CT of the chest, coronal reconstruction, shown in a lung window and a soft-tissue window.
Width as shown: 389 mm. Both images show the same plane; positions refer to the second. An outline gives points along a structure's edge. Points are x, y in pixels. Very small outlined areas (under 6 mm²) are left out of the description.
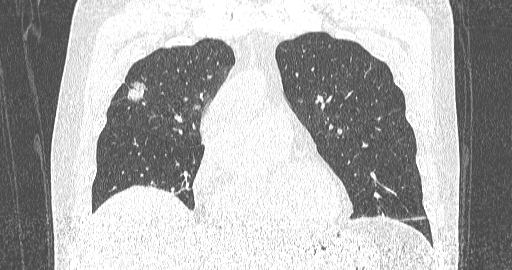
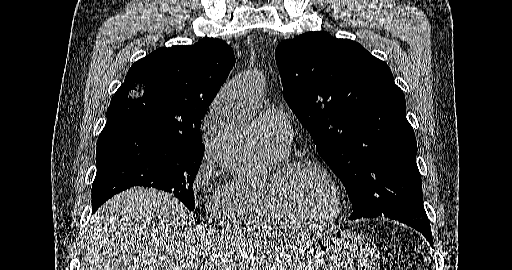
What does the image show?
This plane shows a nodule in the mid right lung, surrounded by aerated lung, about 2.0 x 1.4 cm. Concerning for primary lung cancer.
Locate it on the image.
Its edge follows 136,79 143,80 143,82 146,84 146,91 144,92 143,99 140,100 138,103 136,102 134,103 128,96 128,91 130,90 131,84.